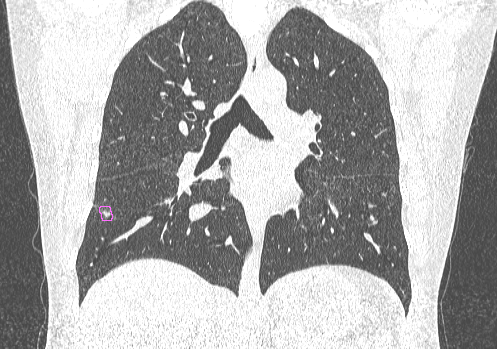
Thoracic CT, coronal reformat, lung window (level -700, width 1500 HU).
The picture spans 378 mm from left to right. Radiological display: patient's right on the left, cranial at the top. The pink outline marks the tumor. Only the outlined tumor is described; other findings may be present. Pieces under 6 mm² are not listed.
There is a nodule in the lower right lung, surrounded by aerated lung, measuring about 12 x 9 mm on this plane. Suspicious for primary lung cancer.